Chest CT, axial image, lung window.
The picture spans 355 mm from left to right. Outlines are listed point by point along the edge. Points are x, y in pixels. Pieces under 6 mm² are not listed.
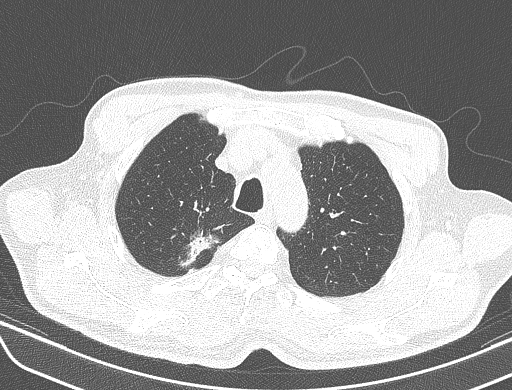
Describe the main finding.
Mass in the upper right lung, posteriorly, about 34 by 20 mm in this plane. Concerning for primary lung cancer.
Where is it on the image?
Outline: (195, 230) (213, 232) (219, 238) (218, 245) (216, 247) (213, 247) (212, 250) (205, 254) (205, 256) (202, 256) (201, 258) (187, 263) (183, 267) (181, 267) (179, 264) (182, 258) (186, 255) (186, 251) (183, 248) (183, 246) (187, 243) (187, 240) (191, 236) (192, 232).